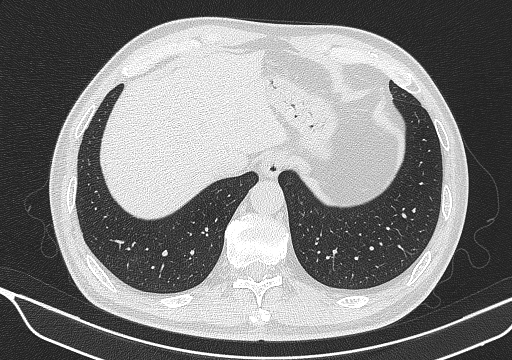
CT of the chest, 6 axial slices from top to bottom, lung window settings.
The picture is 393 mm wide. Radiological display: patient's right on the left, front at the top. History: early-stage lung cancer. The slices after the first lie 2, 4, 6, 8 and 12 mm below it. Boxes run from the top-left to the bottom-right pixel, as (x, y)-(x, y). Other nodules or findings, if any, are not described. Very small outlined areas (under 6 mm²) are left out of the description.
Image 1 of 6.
This slice shows a nodule in the lower right lung, surrounded by aerated lung, toward the back, about 9 x 7 mm. It lies within (130, 257)-(138, 265).
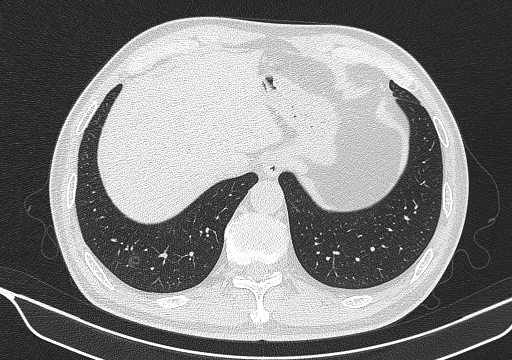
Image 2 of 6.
The ground-glass nodule measures about 11 by 10 mm here. Position: (128, 255)-(140, 267).
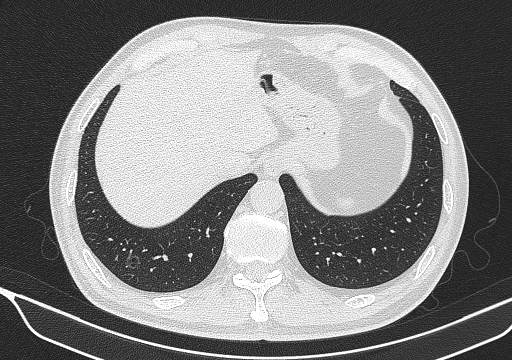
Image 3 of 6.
At this level it is about 13 x 12 mm. Its bounding box is (126, 255)-(140, 268).
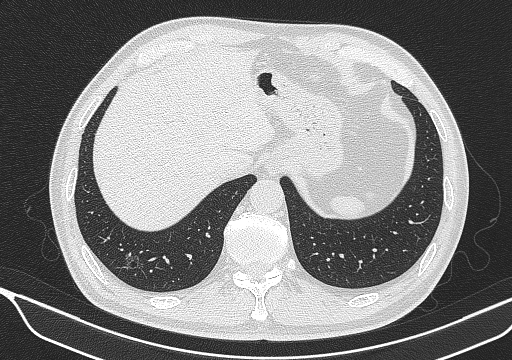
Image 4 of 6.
It measures about 13 x 13 mm on this slice. Position: (124, 254)-(140, 269).
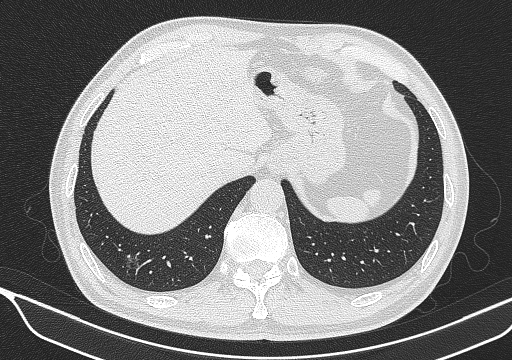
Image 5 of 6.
It measures about 14 by 13 mm on this slice. It lies within (124, 254)-(139, 269).
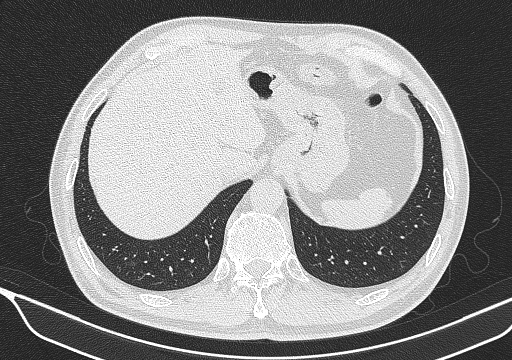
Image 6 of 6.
The nodule measures about 10 x 6 mm here. It lies within (128, 260)-(137, 269).
Summary: The ground-glass nodule measures 13 by 13 mm at its widest and spans 14 mm craniocaudally. This is the known early-stage lung cancer.